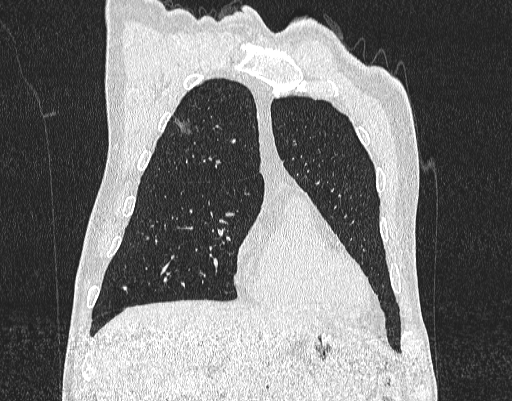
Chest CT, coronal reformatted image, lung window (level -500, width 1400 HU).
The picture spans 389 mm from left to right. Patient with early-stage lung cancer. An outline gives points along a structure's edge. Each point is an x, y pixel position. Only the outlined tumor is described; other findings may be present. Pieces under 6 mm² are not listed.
{"findings": "A pure ground-glass nodule is seen within the right lung, with aerated lung around it; it measures about 19 by 14 mm here.", "position": "Its outline runs through (174, 118) (183, 118) (184, 120) (189, 120) (193, 128) (193, 133) (190, 136) (181, 136) (178, 126) (174, 124).", "impression": "In keeping with the known early-stage lung cancer."}